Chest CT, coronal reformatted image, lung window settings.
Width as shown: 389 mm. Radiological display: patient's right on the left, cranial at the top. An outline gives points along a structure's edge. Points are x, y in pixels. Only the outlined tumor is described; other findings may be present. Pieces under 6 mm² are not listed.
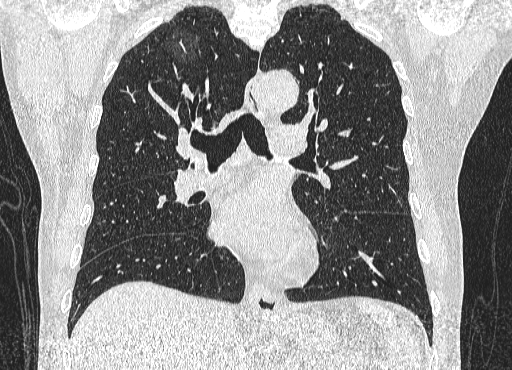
This plane shows a mass in the upper right lung, surrounded by aerated lung, about 33 by 28 mm. Its outline runs through (187, 21) (192, 22) (193, 27) (196, 30) (198, 41) (200, 43) (197, 54) (194, 60) (190, 63) (175, 60) (164, 46) (164, 43) (168, 38) (168, 30) (175, 28) (178, 22) (183, 22) (184, 24). Concerning for primary lung cancer.